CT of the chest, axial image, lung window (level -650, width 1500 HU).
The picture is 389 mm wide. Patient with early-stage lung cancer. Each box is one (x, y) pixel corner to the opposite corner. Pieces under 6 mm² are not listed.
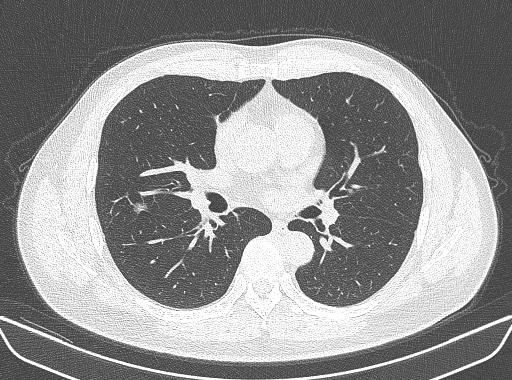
Nodule in the mid right lung, surrounded by aerated lung, about 1.3 x 1.0 cm in this plane. It lies within (134, 202) to (148, 214). In keeping with the known early-stage lung cancer.